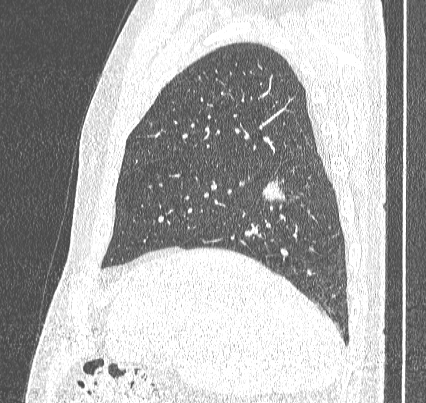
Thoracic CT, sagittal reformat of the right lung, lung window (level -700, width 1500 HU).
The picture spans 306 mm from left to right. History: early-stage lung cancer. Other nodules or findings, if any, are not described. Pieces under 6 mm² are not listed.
- Findings: A solid nodule is seen in the right lung, surrounded by aerated lung; it measures about 17 by 16 mm here.
- Impression: In keeping with the known early-stage lung cancer.